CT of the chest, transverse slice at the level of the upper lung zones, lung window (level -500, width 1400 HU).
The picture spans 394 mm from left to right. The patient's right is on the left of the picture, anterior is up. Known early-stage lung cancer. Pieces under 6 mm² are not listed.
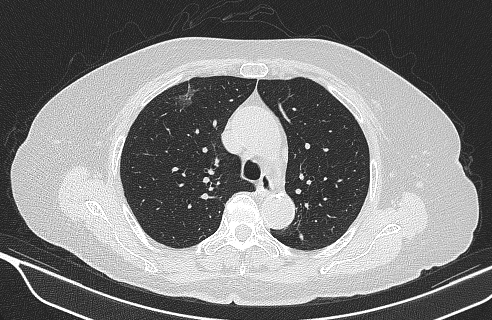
- Findings: This slice shows a ground-glass nodule within the upper right lung, with aerated lung around it, toward the front, about 25 by 22 mm.
- Impression: In keeping with the known early-stage lung cancer.